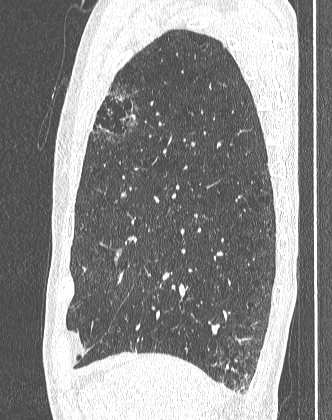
Thoracic CT, sagittal reformatted image through the left lung, lung window (level -700, width 1500 HU).
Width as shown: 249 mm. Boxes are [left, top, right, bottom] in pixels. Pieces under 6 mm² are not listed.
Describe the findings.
Mass in the left lung, toward the front, about 4.2 x 3.5 cm in this plane. Primary lung cancer should be considered.
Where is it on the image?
It lies within [95, 85, 139, 140].